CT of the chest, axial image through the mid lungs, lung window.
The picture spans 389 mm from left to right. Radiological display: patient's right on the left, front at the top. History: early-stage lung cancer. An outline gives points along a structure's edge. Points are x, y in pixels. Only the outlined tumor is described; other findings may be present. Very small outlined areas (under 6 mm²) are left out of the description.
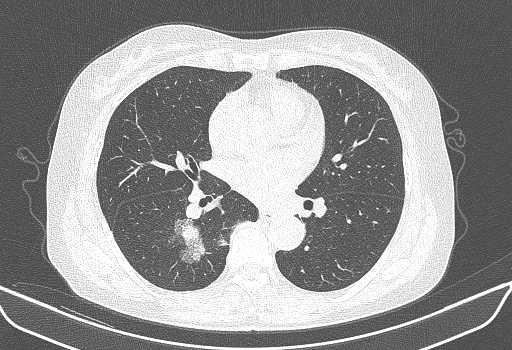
{"findings": "This slice shows a mass in the mid right lung, toward the back, about 38 by 29 mm.", "position": "Its outline runs through 181,219 188,219 198,223 198,234 202,237 202,245 207,251 203,261 199,264 194,261 184,261 181,257 176,256 174,250 170,248 169,238 172,234 170,231 173,230 172,225.", "impression": "This is the known early-stage lung cancer."}